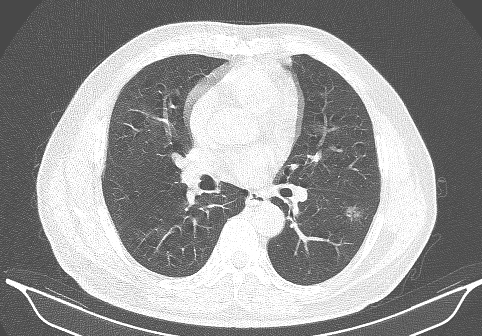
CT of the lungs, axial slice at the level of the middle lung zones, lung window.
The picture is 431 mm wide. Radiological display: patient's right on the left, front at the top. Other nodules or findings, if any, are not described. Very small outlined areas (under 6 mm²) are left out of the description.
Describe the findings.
This slice shows a nodule in the mid left lung, surrounded by aerated lung, about 18 x 15 mm. Primary lung cancer should be considered.